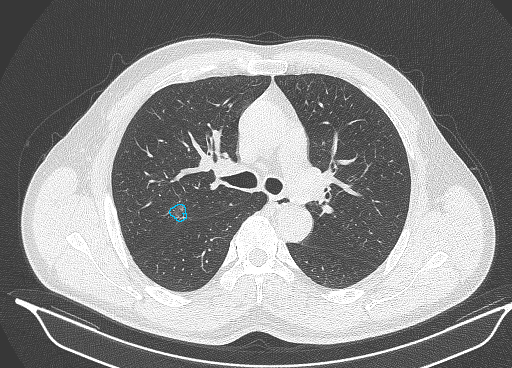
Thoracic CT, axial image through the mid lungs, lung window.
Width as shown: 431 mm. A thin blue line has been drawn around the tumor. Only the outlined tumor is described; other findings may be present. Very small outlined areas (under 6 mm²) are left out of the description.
A nodule is seen in the mid right lung, surrounded by aerated lung; it measures about 14 x 13 mm here. Concerning for primary lung cancer.